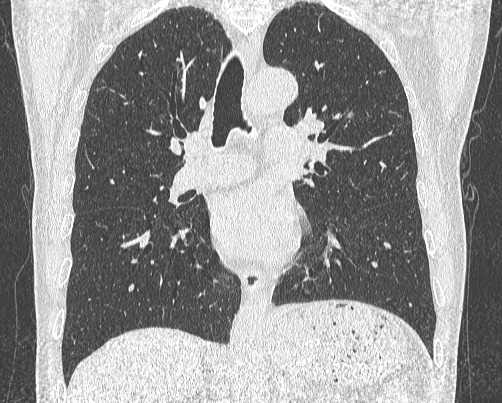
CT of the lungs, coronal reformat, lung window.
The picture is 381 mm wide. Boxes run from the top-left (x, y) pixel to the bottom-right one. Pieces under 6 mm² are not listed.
FINDINGS: A nodule is seen within the left lung, with aerated lung around it; it measures about 6 by 6 mm here. Only the margin of the tumor lies in this plane. Location on the image: (348, 112) to (354, 117).